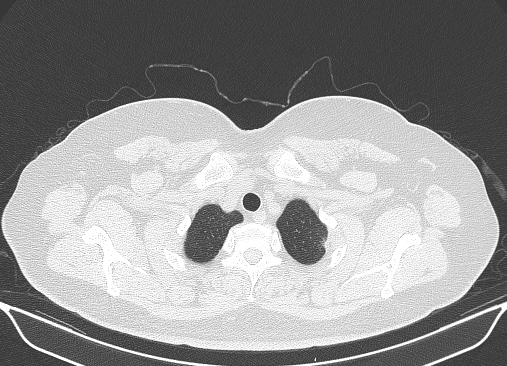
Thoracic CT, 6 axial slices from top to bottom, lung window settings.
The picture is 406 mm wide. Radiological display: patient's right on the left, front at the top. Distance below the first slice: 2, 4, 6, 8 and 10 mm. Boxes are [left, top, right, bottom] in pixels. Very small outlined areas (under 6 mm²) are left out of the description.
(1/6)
There is a nodule within the upper left lung, measuring about 11 x 9 mm on this slice. This slice lies near the upper end of the tumor. Location on the image: [316, 241, 329, 251].
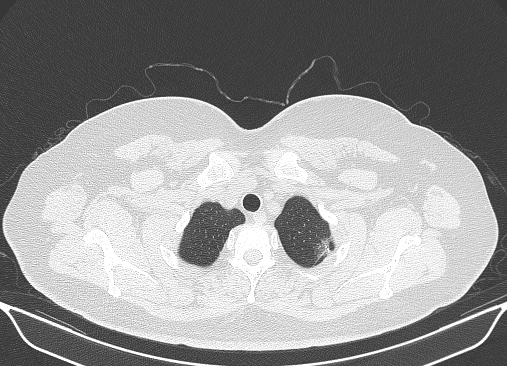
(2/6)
This slice shows a nodule in the upper left lung, about 20 by 16 mm. It lies within [312, 237, 331, 257].
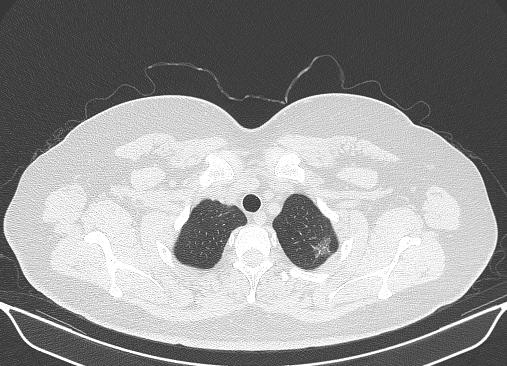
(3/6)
A nodule is seen within the upper left lung, with aerated lung around it; it measures about 2.0 x 1.6 cm here. Its bounding box is [312, 237, 331, 257].
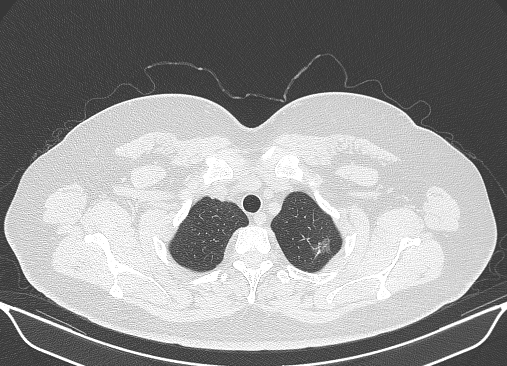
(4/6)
The nodule measures about 2.1 x 1.6 cm here. Its bounding box is [310, 238, 333, 258].
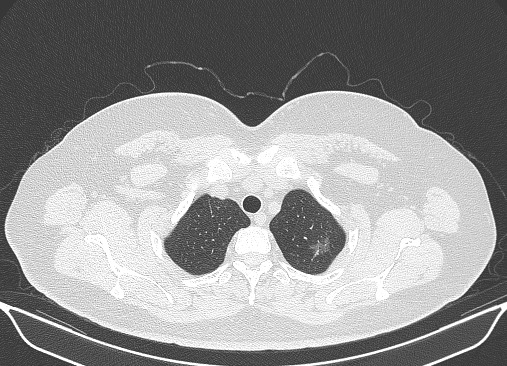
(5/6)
At this level it is about 2.1 x 1.6 cm. It lies within [310, 238, 333, 258].
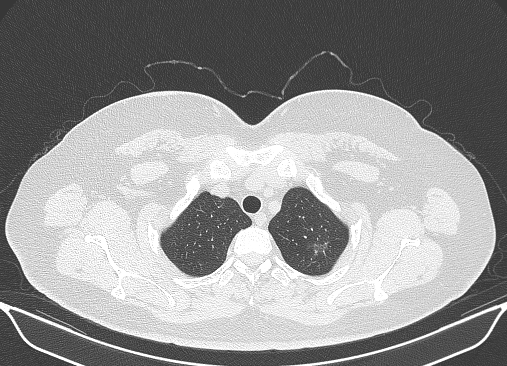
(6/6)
It measures about 1.6 x 1.3 cm on this slice. Its bounding box is [310, 240, 329, 256].
Summary: Nodule measuring 2.1 x 1.6 cm on its widest slice and 15 mm from top to bottom, volume about 2.2 mL. Suspicious for primary lung cancer.